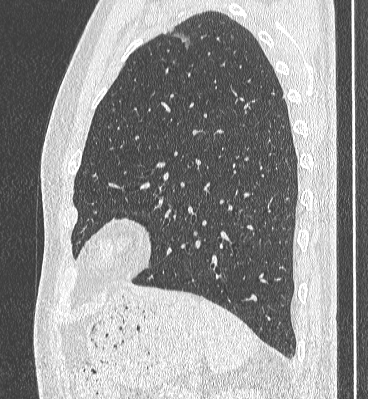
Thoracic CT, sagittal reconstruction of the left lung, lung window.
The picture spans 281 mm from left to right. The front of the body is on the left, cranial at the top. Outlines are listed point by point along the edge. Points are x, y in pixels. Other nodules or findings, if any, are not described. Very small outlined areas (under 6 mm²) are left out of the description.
A nodule is seen in the upper left lung, surrounded by aerated lung, anteriorly; it measures about 20 by 11 mm here. Its edge follows 174,31 183,31 185,35 191,35 193,39 193,46 187,47 182,46 181,41 178,40 177,38 171,37 171,34. Concerning for primary lung cancer.